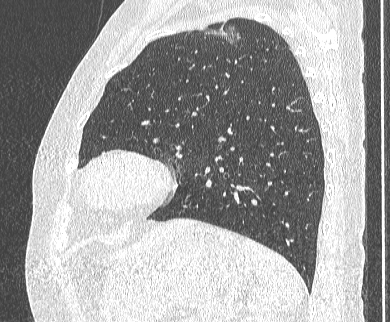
CT of the chest, sagittal reconstruction of the left lung, lung window (level -650, width 1500 HU).
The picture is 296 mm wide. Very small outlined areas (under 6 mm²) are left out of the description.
- Findings: Lesion within the upper left lung, about 2.9 x 1.5 cm in this plane.
- Impression: Primary lung cancer should be considered.